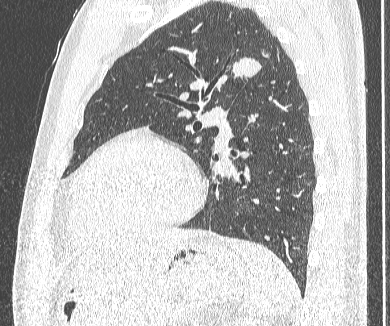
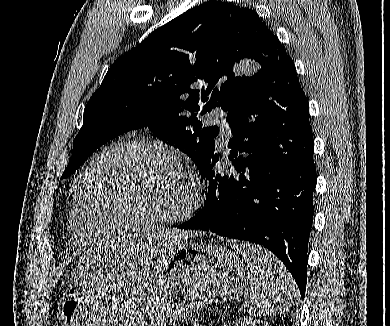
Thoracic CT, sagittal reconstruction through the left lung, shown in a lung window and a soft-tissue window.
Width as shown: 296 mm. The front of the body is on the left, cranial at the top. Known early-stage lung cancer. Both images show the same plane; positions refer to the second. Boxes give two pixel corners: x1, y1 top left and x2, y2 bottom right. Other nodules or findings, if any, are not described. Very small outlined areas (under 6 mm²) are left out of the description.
FINDINGS: This plane shows a solid lesion within the upper left lung, with aerated lung around it, toward the back, about 24 by 18 mm. It has a median density of about 15 HU. It lies within x1=232 y1=57 x2=261 y2=78.
IMPRESSION: This is the known early-stage lung cancer.